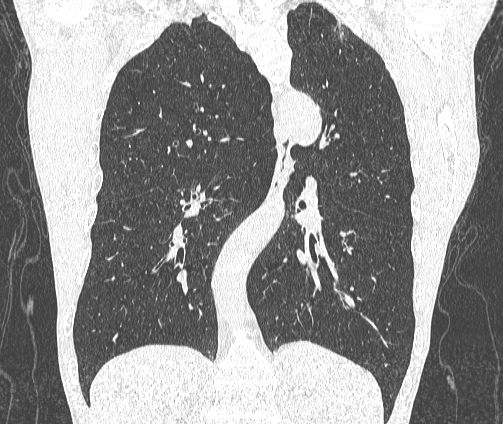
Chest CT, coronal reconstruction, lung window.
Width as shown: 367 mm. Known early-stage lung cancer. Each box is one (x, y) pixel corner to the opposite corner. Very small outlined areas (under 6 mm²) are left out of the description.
Description: This plane shows a nodule in the upper left lung, about 1.6 x 1.2 cm. Position: (332, 23) to (346, 43).
IMPRESSION: In keeping with the known early-stage lung cancer.